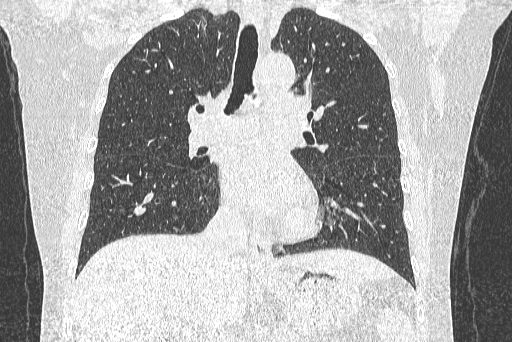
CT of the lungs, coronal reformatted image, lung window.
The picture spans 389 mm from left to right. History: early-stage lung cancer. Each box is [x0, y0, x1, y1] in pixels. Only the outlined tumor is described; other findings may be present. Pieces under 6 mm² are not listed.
{"findings": "This plane shows a nodule within the upper right lung, with aerated lung around it, about 14 x 10 mm.", "position": "Its bounding box is [198, 18, 207, 35].", "impression": "This is the known early-stage lung cancer."}